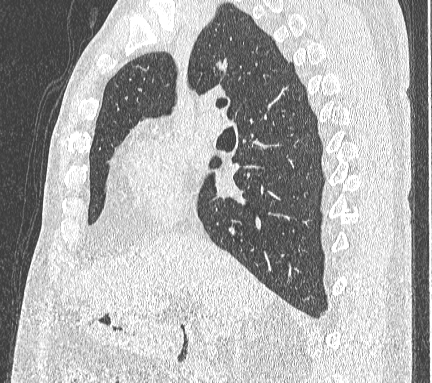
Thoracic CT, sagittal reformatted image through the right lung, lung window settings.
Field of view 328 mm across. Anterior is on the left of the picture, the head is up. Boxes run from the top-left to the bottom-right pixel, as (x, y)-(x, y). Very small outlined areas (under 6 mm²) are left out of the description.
{"findings": "A solid nodule is seen in the upper right lung; it measures about 14 by 10 mm here.", "position": "(215, 57)-(227, 74).", "impression": "Suspicious for primary lung cancer."}